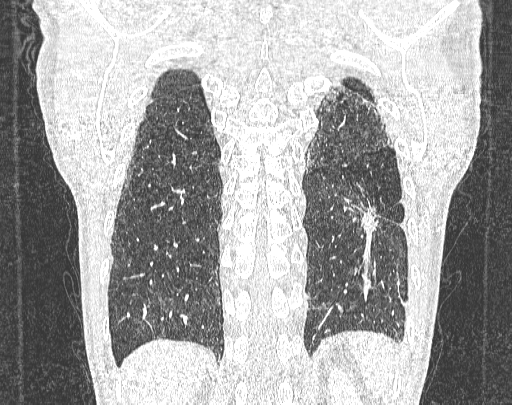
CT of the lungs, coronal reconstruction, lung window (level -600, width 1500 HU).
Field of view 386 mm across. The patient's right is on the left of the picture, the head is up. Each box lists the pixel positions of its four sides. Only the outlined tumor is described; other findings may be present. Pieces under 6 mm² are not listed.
On this image: There is a lesion in the left lung, surrounded by aerated lung, measuring about 20 by 14 mm on this plane. It lies within left=360, top=207, right=379, bottom=231.
IMPRESSION: Suspicious for primary lung cancer.